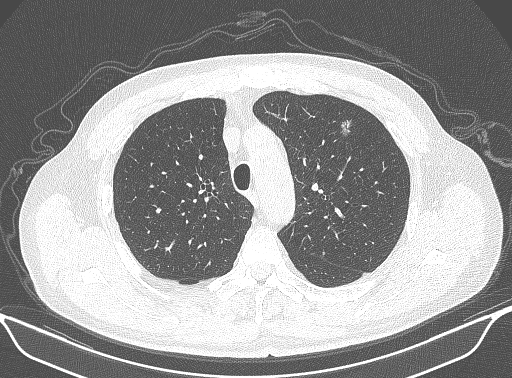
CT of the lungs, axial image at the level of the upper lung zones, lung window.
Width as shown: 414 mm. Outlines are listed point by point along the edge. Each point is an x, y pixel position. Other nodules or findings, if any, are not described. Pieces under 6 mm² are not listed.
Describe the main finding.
This slice shows a nodule in the upper left lung, surrounded by aerated lung, toward the front, about 15 by 11 mm. Concerning for primary lung cancer.
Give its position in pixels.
Outline: (345, 120) (350, 120) (352, 122) (349, 126) (350, 133) (348, 135) (348, 137) (342, 136) (342, 134) (340, 133) (341, 129) (339, 126) (341, 124) (341, 122) (344, 122).